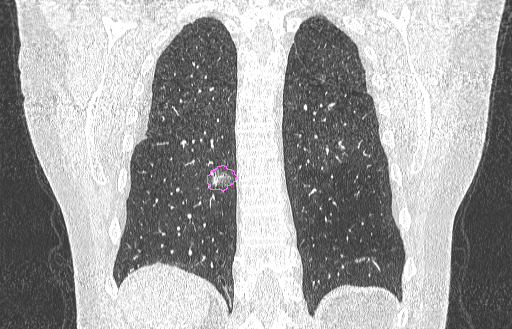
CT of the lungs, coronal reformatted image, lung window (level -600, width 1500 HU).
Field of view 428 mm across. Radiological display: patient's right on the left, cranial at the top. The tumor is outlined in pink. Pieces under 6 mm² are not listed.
{"findings": "A nodule is seen in the right lung; it measures about 24 by 20 mm here.", "impression": "Suspicious for primary lung cancer."}